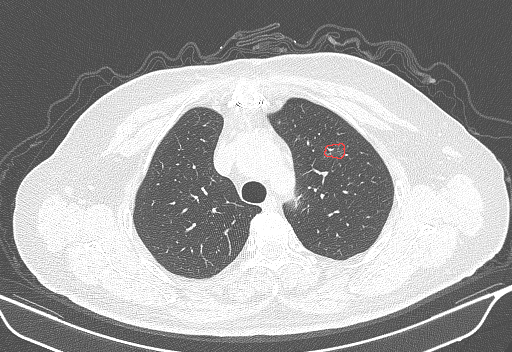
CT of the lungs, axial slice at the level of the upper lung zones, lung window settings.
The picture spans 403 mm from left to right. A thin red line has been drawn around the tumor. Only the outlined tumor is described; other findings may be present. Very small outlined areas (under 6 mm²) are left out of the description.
There is a nodule in the upper left lung, surrounded by aerated lung, anteriorly, measuring about 1.6 x 1.2 cm on this slice. Suspicious for primary lung cancer.